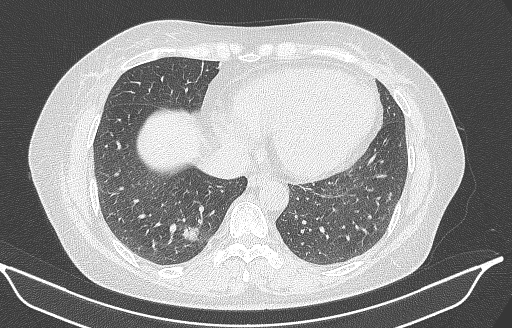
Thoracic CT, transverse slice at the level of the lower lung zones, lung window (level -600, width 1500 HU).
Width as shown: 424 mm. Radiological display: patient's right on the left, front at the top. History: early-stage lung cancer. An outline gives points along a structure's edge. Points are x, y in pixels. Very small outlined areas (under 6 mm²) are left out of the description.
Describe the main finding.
A nodule is seen in the lower right lung, surrounded by aerated lung, posteriorly; it measures about 1.8 x 1.4 cm here. This is the known early-stage lung cancer.
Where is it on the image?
Its edge follows 186,226 189,227 194,226 199,229 200,231 199,240 188,241 185,238 181,237 180,234 183,231 184,227.